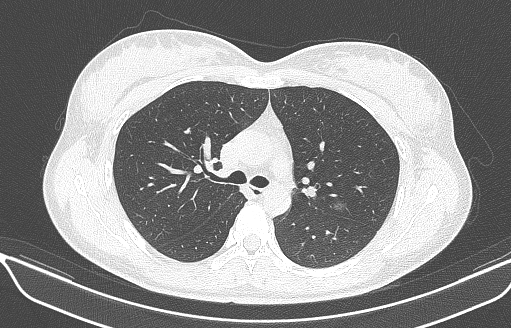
Thoracic CT, series of 4 axial images, cranial to caudal, lung window settings.
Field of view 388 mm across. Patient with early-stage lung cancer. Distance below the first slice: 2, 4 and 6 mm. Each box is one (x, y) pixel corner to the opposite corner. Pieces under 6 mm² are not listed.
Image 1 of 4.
There is a nodule in the left lung, surrounded by aerated lung, measuring about 9 by 8 mm on this slice. Location on the image: (334, 200) to (344, 211).
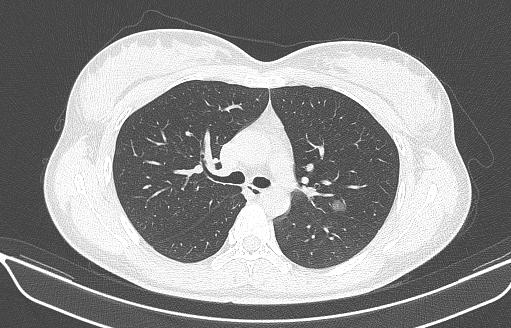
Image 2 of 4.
The nodule measures about 1.1 x 1.0 cm here. Position: (332, 199) to (344, 212).
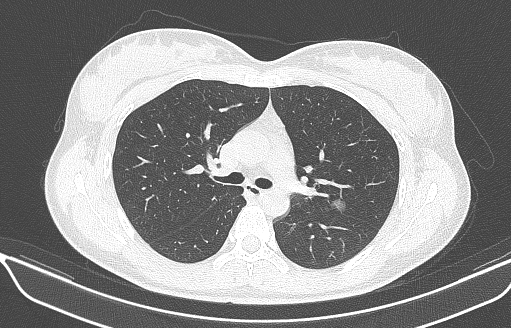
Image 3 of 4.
The nodule measures about 12 x 11 mm here. Position: (331, 198) to (345, 211).
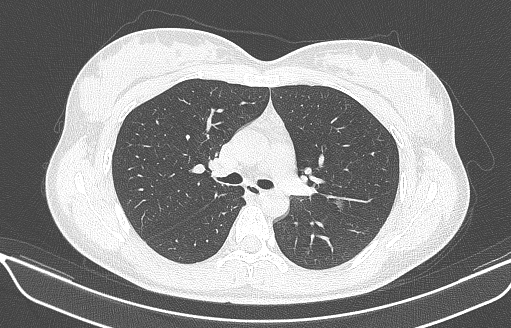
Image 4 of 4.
At this level it is about 10 x 10 mm. Its bounding box is (332, 198) to (344, 208).
IMPRESSION: The nodule measures 12 x 11 mm at its widest and spans 13 mm craniocaudally. In keeping with the known early-stage lung cancer.